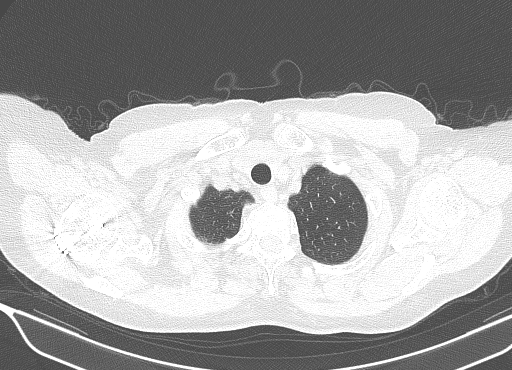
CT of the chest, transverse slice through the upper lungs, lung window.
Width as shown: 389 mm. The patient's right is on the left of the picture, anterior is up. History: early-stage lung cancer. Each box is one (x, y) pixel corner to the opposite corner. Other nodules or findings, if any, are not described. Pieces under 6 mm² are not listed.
{"findings": "A nodule is seen in the upper left lung; it measures about 11 by 5 mm here. The tumor is larger on the slices below.", "position": "(334, 171) to (339, 184)."}